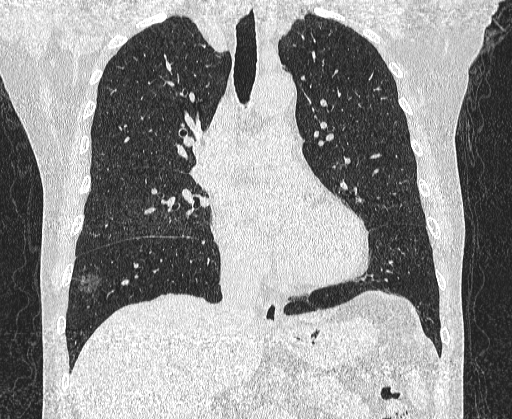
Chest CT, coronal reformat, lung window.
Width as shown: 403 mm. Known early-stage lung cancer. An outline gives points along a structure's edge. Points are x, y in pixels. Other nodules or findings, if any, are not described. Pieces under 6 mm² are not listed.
On this image: There is a nodule in the lower right lung, surrounded by aerated lung, measuring about 1.9 x 1.8 cm on this plane. Outline: 88,273 97,274 98,277 97,292 85,292 80,290 79,282 82,279 84,274.
Summary: In keeping with the known early-stage lung cancer.